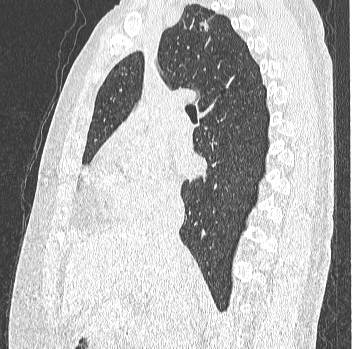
CT of the chest, sagittal reformatted image of the right lung, lung window.
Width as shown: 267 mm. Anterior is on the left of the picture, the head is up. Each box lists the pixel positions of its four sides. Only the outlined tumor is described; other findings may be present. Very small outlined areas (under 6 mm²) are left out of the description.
A nodule is seen in the upper right lung; it measures about 12 x 7 mm here. Its bounding box is left=199, top=20, right=208, bottom=32. Suspicious for primary lung cancer.